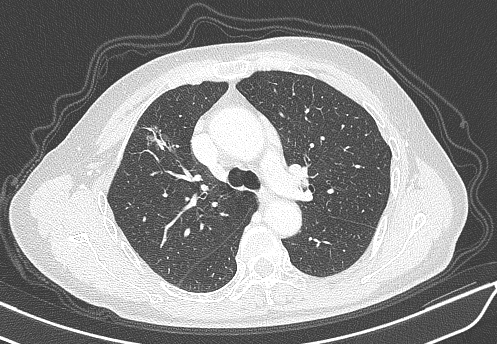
Chest CT, axial slice, lung window settings.
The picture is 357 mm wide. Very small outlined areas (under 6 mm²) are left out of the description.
- Findings: A lesion is seen within the right lung, with aerated lung around it; it measures about 26 x 19 mm here.
- Impression: Concerning for primary lung cancer.